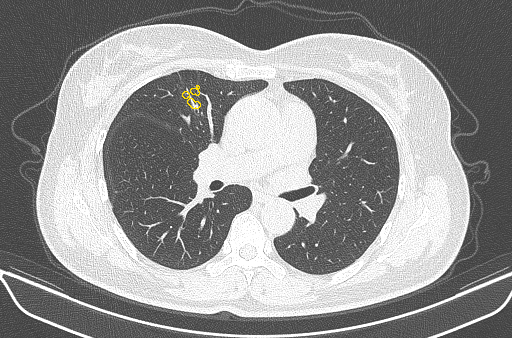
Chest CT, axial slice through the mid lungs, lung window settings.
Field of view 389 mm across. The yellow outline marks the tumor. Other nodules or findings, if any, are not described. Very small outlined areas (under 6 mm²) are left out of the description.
Three separate areas of tumor are outlined on this slice. The tumor lies within the mid right lung, with aerated lung around it, anteriorly. Part 1 measures about 10 by 6 mm. Part 2 measures about 6 by 4 mm. Part 3 measures about 5 by 5 mm. The tumor is larger on the slices below.